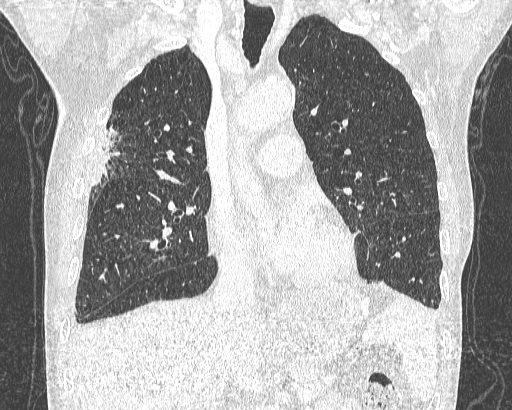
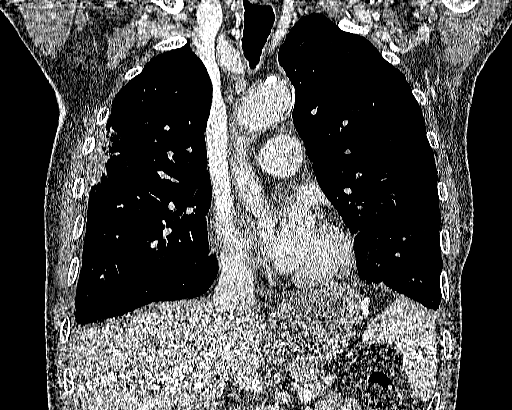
CT of the lungs, coronal reconstruction, lung window, then mediastinal window.
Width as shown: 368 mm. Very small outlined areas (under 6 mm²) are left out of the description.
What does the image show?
There is a mass in the mid right lung, measuring about 43 x 17 mm on this plane. Concerning for primary lung cancer.